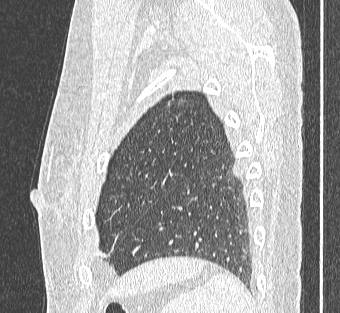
CT of the lungs, sagittal reformat of the left lung, lung window settings.
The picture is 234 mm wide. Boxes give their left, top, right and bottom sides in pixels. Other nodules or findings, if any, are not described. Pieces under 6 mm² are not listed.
On this image: Three separate areas of tumor are outlined on this plane. The tumor lies within the left lung, with aerated lung around it. Part 1 measures about 6 by 5 mm. Part 2 measures about 7 by 4 mm. Part 3 measures about 5 x 4 mm. This plane passes near the tumor's edge. Part 1. Position: left=181, top=97, right=187, bottom=104. Part 2. Location on the image: left=172, top=93, right=176, bottom=102. Part 3. It lies within left=167, top=102, right=170, bottom=108.